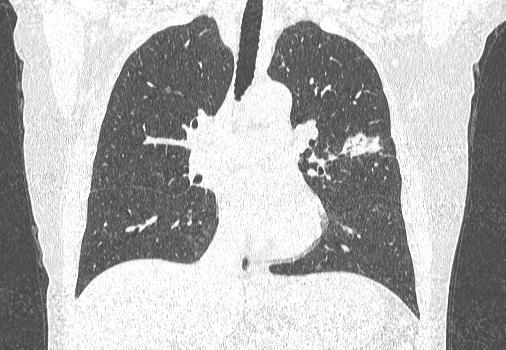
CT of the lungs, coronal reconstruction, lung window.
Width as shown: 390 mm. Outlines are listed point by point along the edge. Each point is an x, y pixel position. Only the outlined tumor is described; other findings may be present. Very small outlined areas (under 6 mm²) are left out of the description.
- Findings: A solid mass is seen in the mid left lung, surrounded by aerated lung; it measures about 32 x 21 mm here.
- Position: (356, 131) (372, 137) (373, 135) (378, 135) (378, 142) (382, 146) (382, 155) (373, 155) (372, 152) (365, 155) (361, 153) (346, 155) (343, 152) (343, 146) (347, 137) (352, 136).
- Impression: Suspicious for primary lung cancer.